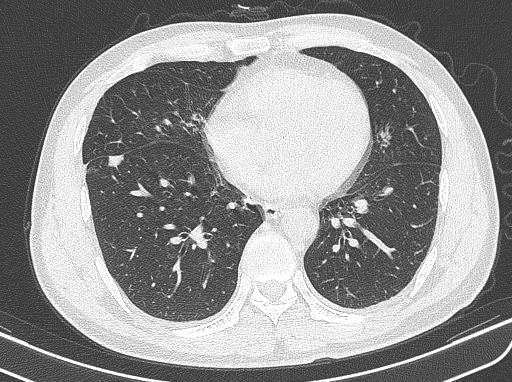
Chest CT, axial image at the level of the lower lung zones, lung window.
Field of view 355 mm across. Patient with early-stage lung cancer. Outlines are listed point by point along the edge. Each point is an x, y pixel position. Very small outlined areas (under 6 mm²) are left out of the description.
Description: This slice shows a nodule within the lower right lung, with aerated lung around it, about 14 x 10 mm. The tumor is larger on the slices below. Its outline runs through 115,154 124,155 125,162 118,164 116,167 109,166 108,156 113,156.